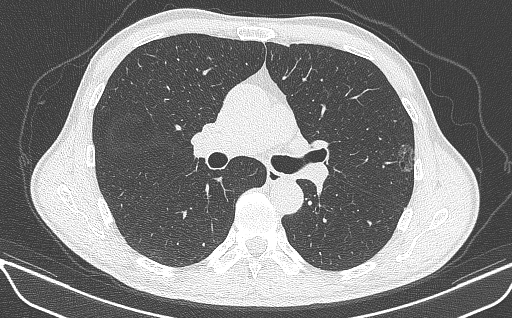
CT of the chest, axial image through the mid lungs, lung window (level -600, width 1500 HU).
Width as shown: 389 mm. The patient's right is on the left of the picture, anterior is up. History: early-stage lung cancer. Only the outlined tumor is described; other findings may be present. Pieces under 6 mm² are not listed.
Findings: A ground-glass nodule is seen within the mid left lung; it measures about 23 x 14 mm here.
IMPRESSION: In keeping with the known early-stage lung cancer.